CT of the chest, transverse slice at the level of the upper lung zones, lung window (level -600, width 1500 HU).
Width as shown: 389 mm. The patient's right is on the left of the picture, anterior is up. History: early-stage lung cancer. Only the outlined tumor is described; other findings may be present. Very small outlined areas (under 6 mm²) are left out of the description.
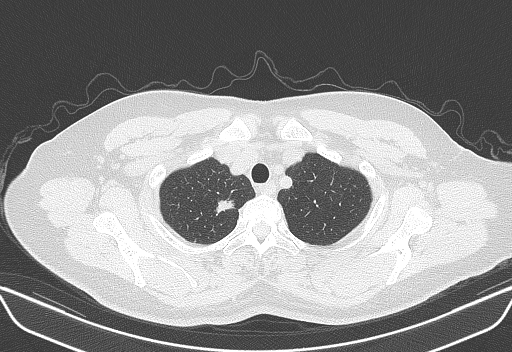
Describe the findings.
There is a solid nodule within the upper right lung, measuring about 1.6 x 1.1 cm on this slice. In keeping with the known early-stage lung cancer.